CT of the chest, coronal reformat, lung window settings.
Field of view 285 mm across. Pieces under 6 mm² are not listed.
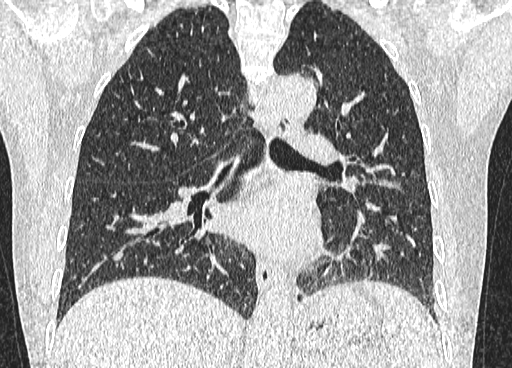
Description: Nodule within the mid left lung, with aerated lung around it, about 1.8 x 1.0 cm in this plane.
IMPRESSION: Suspicious for primary lung cancer.